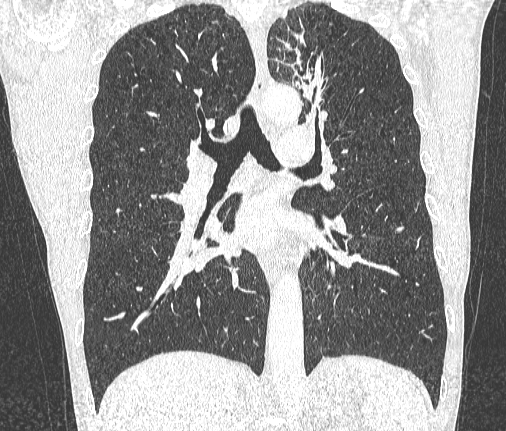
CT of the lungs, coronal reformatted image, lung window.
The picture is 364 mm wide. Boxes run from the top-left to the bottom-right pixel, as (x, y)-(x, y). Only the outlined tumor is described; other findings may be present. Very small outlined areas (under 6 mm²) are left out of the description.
Findings: Two separate areas of tumor are outlined on this plane. The tumor lies in the upper left lung. Part 1 measures about 3.8 x 3.1 cm. Part 2 measures about 6 by 5 mm. Part 1. Its bounding box is (281, 53)-(323, 95). Part 2. Position: (313, 99)-(318, 105).
IMPRESSION: Primary lung cancer should be considered.